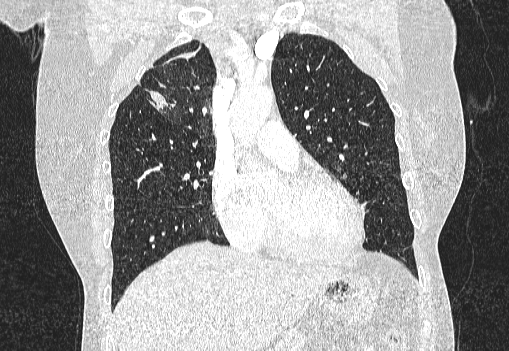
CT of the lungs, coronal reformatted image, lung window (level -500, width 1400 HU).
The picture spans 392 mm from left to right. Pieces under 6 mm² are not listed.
There is a lesion within the right lung, with aerated lung around it, measuring about 18 x 12 mm on this plane. Only the margin of the tumor lies in this plane.